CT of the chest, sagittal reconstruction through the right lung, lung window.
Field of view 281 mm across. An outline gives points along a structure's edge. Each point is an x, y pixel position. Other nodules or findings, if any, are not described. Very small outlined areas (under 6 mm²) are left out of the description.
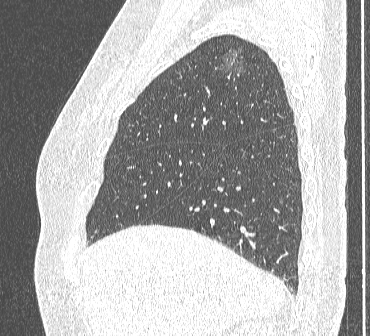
Findings: Ground-glass nodule in the upper right lung, surrounded by aerated lung, about 25 x 22 mm in this plane. Its outline runs through 233,47 240,47 242,52 245,53 245,57 243,58 243,65 246,66 247,68 245,75 240,75 238,73 236,75 224,74 224,70 222,67 222,62 224,61 224,55 226,53 226,50 232,50.
Summary: Suspicious for primary lung cancer.